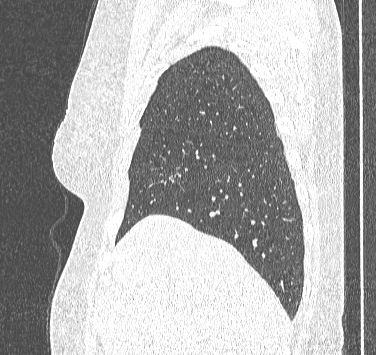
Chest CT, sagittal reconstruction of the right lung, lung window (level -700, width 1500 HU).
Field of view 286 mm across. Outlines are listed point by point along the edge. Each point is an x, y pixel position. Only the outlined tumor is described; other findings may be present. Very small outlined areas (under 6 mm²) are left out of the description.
There is a nodule in the right lung, surrounded by aerated lung, measuring about 10 by 9 mm on this plane. Outline: (168, 174) (173, 174) (174, 176) (175, 174) (179, 174) (179, 178) (176, 180) (175, 183) (173, 181) (170, 183). Primary lung cancer should be considered.